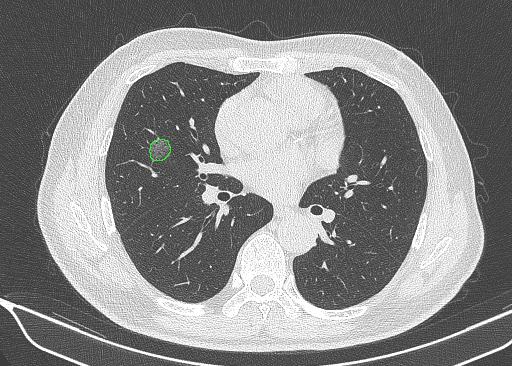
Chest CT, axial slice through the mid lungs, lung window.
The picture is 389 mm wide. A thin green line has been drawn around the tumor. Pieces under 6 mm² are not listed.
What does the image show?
This slice shows a pure ground-glass nodule within the mid right lung, with aerated lung around it, about 17 by 15 mm. Primary lung cancer should be considered.